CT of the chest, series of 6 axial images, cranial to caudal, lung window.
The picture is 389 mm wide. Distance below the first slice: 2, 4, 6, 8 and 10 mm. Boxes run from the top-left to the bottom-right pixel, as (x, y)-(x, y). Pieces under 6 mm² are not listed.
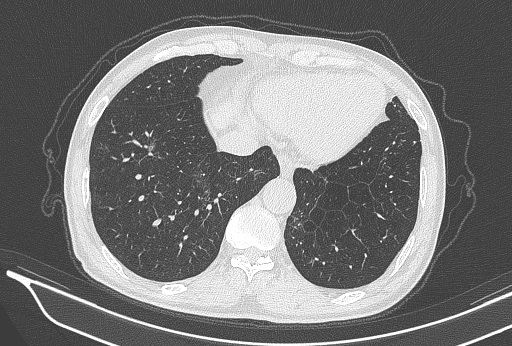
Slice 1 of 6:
Nodule in the lower right lung, surrounded by aerated lung, about 10 by 7 mm in this plane. The tumor is larger on the slices below. It lies within (146, 138)-(155, 150).
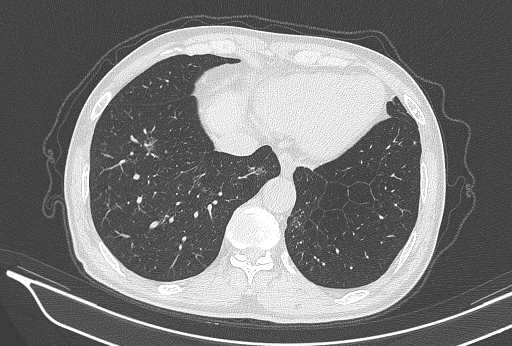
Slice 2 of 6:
It measures about 12 by 11 mm on this slice. This slice lies near the upper end of the tumor. Location on the image: (145, 137)-(158, 152).
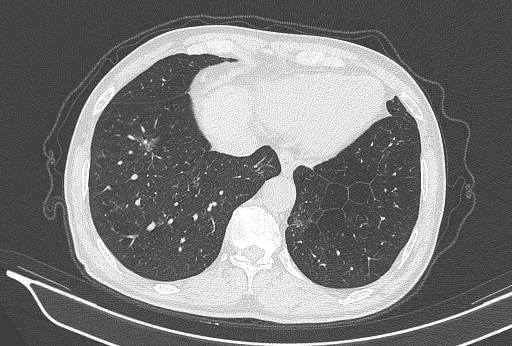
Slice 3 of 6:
It measures about 1.6 x 1.4 cm on this slice. Position: (140, 136)-(159, 153).
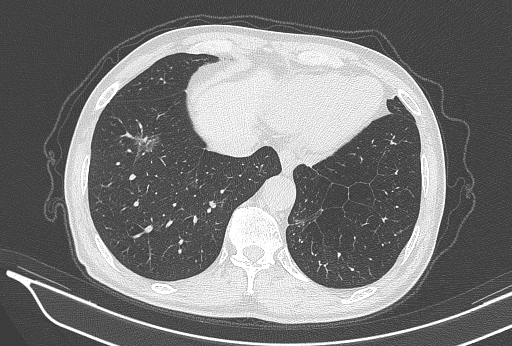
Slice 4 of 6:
At this level it is about 22 x 16 mm. Location on the image: (133, 132)-(161, 152).
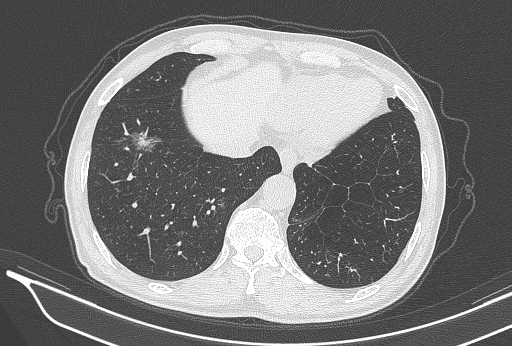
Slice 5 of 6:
At this level it is about 24 by 17 mm. Position: (132, 131)-(162, 152).
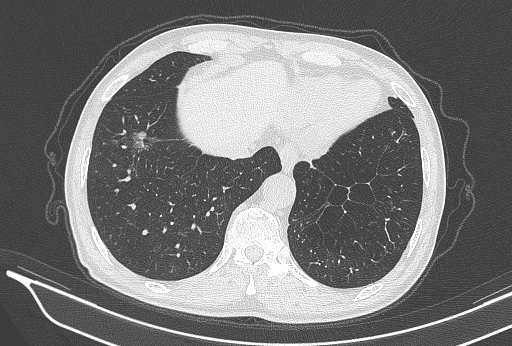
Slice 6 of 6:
It measures about 2.3 x 1.7 cm on this slice. It lies within (133, 131)-(161, 152).
Impression: Nodule measuring 24 x 17 mm on its widest slice and 18 mm from top to bottom, volume about 2.1 mL. Primary lung cancer should be considered.